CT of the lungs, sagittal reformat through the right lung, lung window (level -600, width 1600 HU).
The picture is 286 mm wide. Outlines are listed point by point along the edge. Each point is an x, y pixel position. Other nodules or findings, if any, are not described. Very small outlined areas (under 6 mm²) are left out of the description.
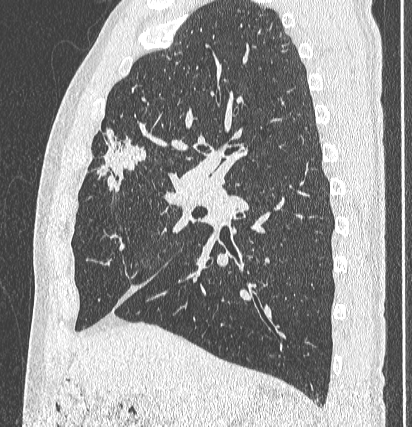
Description: A solid mass is seen in the mid right lung, surrounded by aerated lung, toward the front; it measures about 4.0 x 3.1 cm here. Its edge follows 117,134 121,136 126,134 132,146 144,147 145,159 132,171 127,169 124,172 123,186 115,189 108,185 108,176 99,175 98,170 109,147 107,138.
Conclusion: Suspicious for primary lung cancer.